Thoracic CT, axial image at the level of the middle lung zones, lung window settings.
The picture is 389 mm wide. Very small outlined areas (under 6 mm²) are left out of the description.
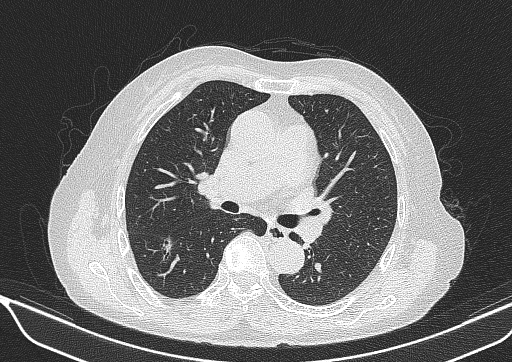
FINDINGS: A nodule is seen within the mid right lung, with aerated lung around it, posteriorly; it measures about 2.3 x 1.2 cm here.
Impression: Primary lung cancer should be considered.